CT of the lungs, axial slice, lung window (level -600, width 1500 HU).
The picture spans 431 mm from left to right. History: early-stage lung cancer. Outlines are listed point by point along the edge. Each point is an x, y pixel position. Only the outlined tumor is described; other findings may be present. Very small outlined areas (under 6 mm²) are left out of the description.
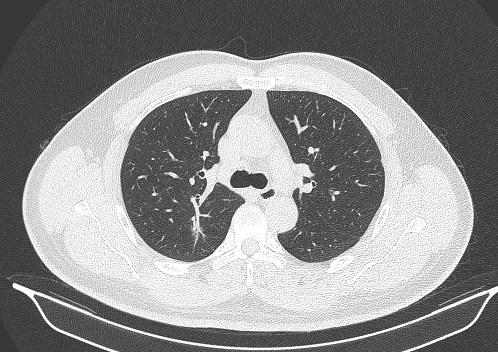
Nodule within the right lung, with aerated lung around it, posteriorly, about 24 x 18 mm in this plane. Outline: 193,216 197,216 198,222 200,225 199,227 204,232 205,237 202,240 194,238 189,230 190,227 187,226 187,223 186,222 183,224 186,221 190,222 188,224 191,227. This is the known early-stage lung cancer.